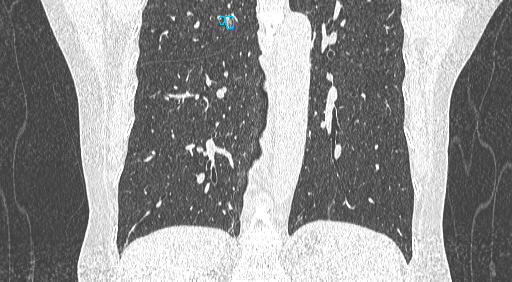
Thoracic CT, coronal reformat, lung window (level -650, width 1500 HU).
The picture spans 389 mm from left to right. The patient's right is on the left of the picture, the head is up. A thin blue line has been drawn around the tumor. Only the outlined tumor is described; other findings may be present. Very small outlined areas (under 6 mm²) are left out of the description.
- Findings: Two separate areas of tumor are outlined on this plane. The tumor lies within the right lung. Part 1 measures about 9 by 6 mm. Part 2 measures about 5 by 3 mm. This plane passes near the tumor's edge.